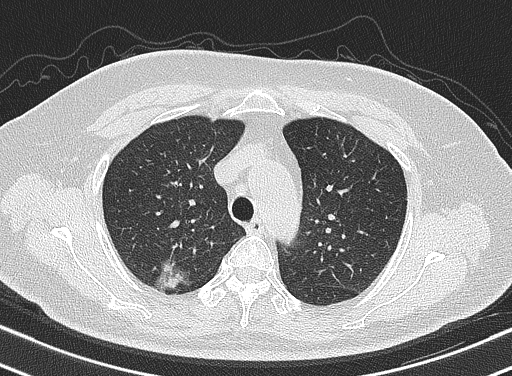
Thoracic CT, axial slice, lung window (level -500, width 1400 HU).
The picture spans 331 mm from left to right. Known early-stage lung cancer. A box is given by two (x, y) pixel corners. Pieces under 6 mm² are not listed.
On this image: Nodule in the upper right lung, toward the back, about 23 by 19 mm in this plane. It lies within (156, 261)-(189, 290).
Conclusion: This is the known early-stage lung cancer.